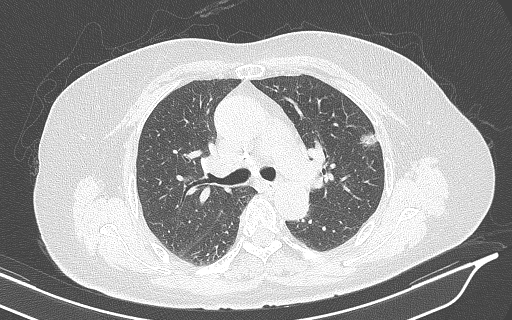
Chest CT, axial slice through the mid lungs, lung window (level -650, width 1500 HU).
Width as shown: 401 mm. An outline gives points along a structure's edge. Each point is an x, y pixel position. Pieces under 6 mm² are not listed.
There is a nodule in the mid left lung, measuring about 15 x 14 mm on this slice. Outline: (370, 131) (373, 133) (376, 133) (377, 135) (376, 137) (377, 143) (371, 148) (361, 144) (360, 142) (361, 140) (360, 138) (363, 135) (363, 133) (365, 132) (368, 133). Primary lung cancer should be considered.